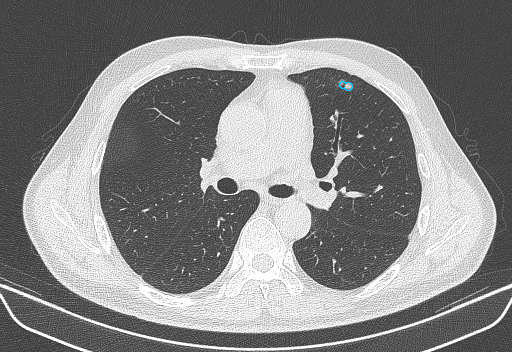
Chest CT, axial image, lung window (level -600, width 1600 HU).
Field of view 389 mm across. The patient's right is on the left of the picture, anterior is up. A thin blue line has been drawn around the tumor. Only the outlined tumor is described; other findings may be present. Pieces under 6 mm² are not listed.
{"findings": "Nodule within the mid left lung, with aerated lung around it, anteriorly, about 9 x 6 mm in this plane. This slice lies near the upper end of the tumor."}